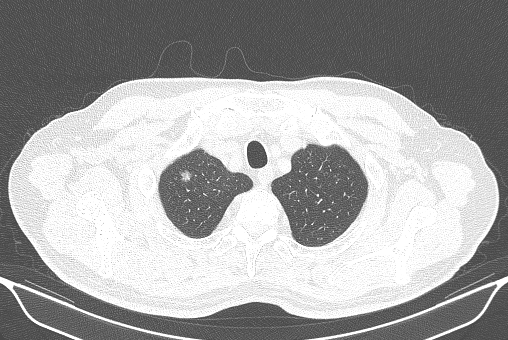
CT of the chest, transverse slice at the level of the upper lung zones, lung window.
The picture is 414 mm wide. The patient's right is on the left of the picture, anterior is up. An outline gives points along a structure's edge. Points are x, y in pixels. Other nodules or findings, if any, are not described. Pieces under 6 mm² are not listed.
Findings: This slice shows a nodule within the upper right lung, with aerated lung around it, about 12 by 10 mm. Outline: (184, 170) (191, 173) (192, 175) (190, 181) (188, 182) (180, 179) (179, 177) (180, 172).
Summary: Concerning for primary lung cancer.